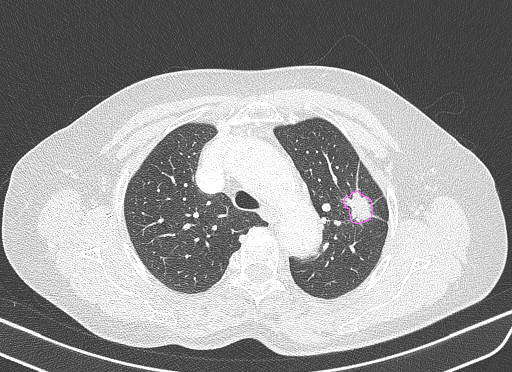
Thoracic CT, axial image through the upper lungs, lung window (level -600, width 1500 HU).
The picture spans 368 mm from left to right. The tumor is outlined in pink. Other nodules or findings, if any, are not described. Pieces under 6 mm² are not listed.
Findings: There is a solid nodule within the upper left lung, with aerated lung around it, measuring about 2.3 x 2.0 cm on this slice.
Impression: Suspicious for primary lung cancer.